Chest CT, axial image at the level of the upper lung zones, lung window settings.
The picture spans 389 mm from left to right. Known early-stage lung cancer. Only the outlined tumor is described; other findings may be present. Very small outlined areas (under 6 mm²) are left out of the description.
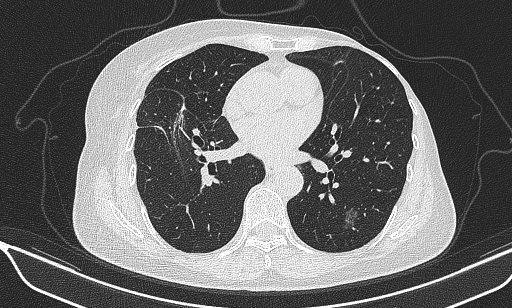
{"findings": "Nodule in the upper left lung, surrounded by aerated lung, posteriorly, about 16 by 13 mm in this plane.", "impression": "This is the known early-stage lung cancer."}